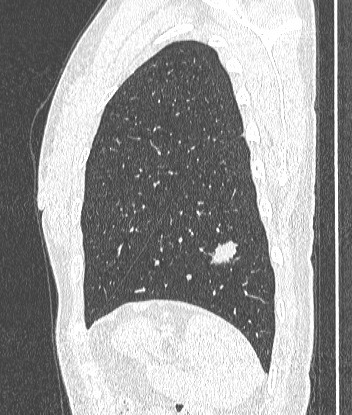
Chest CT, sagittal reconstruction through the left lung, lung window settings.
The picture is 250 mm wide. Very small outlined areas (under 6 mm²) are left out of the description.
A solid nodule is seen in the lower left lung, surrounded by aerated lung, toward the back; it measures about 24 x 15 mm here. Primary lung cancer should be considered.